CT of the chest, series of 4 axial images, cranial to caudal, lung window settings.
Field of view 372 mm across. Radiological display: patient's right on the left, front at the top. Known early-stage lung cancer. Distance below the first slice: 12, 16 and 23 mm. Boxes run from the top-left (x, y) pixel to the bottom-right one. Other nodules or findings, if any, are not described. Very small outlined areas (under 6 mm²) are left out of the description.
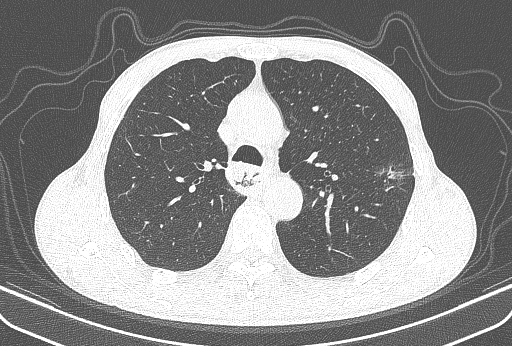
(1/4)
There is a nodule within the left lung, with aerated lung around it, measuring about 2.1 x 1.8 cm on this slice. Location on the image: (379, 164) to (406, 187).
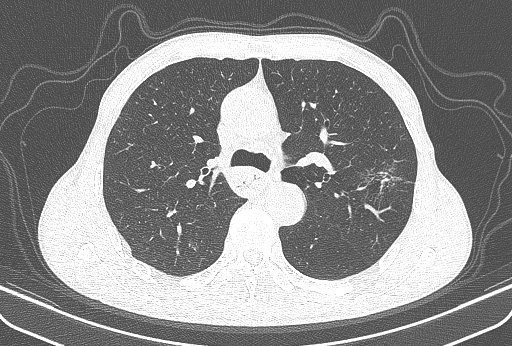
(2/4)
At this level it is about 28 x 19 mm. Position: (361, 165) to (398, 190).
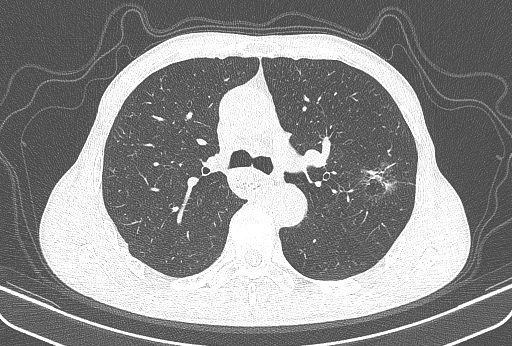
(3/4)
There is a nodule within the mid left lung, with aerated lung around it, measuring about 2.8 x 2.7 cm on this slice. Position: (360, 162) to (397, 196).
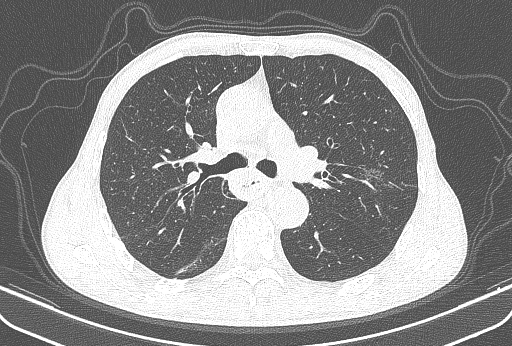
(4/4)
The nodule measures about 26 by 22 mm here. Position: (362, 164) to (393, 190).
IMPRESSION: Nodule measuring 28 by 27 mm on its widest slice and 31 mm from top to bottom, volume about 9.6 mL. This is the known early-stage lung cancer.